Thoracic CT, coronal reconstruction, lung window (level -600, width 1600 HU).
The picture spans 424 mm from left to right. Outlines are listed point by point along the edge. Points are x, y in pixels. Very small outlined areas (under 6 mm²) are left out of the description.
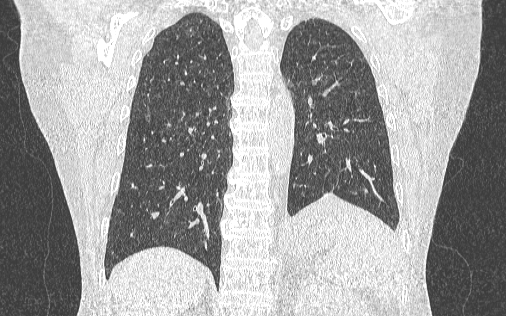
- Findings: A nodule is seen within the upper right lung, with aerated lung around it; it measures about 10 by 9 mm here. Only the margin of the tumor lies in this plane.
- Position: Its outline runs through 188,26 192,26 193,35 190,37 186,35 185,31 185,29.